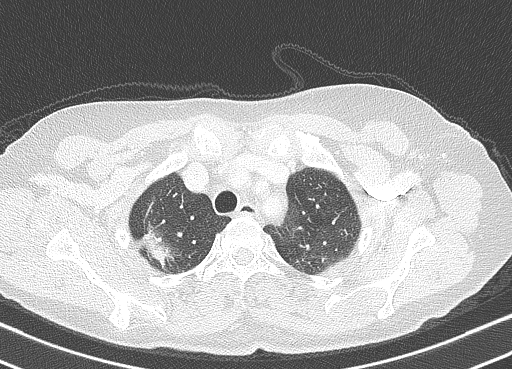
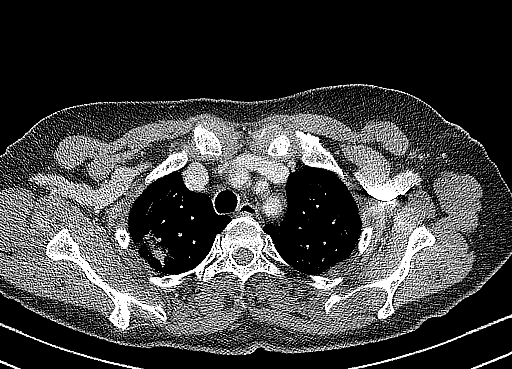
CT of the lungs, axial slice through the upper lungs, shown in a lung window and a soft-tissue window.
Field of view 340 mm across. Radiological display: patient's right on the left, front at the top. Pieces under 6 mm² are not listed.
FINDINGS: A lesion is seen within the upper right lung, with aerated lung around it; it measures about 27 by 16 mm here.
Summary: Concerning for primary lung cancer.